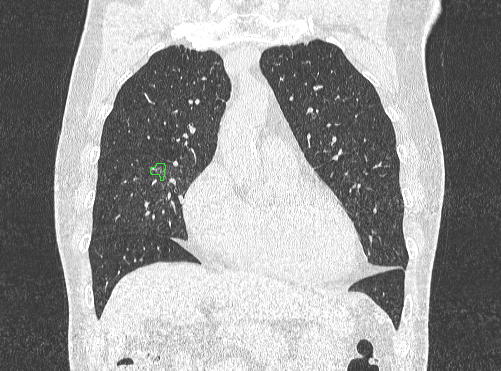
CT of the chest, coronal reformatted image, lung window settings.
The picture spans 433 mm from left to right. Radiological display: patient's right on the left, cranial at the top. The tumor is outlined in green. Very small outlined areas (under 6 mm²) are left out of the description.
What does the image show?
Ground-glass nodule in the mid right lung, surrounded by aerated lung, about 14 x 13 mm in this plane. Primary lung cancer should be considered.